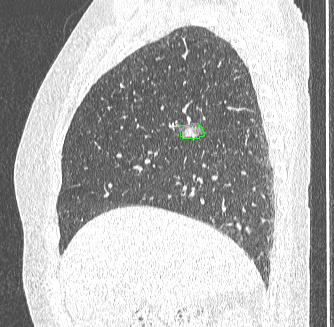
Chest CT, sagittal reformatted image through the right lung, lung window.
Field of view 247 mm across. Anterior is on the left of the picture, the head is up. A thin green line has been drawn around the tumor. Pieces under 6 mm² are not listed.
Nodule in the mid right lung, surrounded by aerated lung, about 18 x 13 mm in this plane. Suspicious for primary lung cancer.